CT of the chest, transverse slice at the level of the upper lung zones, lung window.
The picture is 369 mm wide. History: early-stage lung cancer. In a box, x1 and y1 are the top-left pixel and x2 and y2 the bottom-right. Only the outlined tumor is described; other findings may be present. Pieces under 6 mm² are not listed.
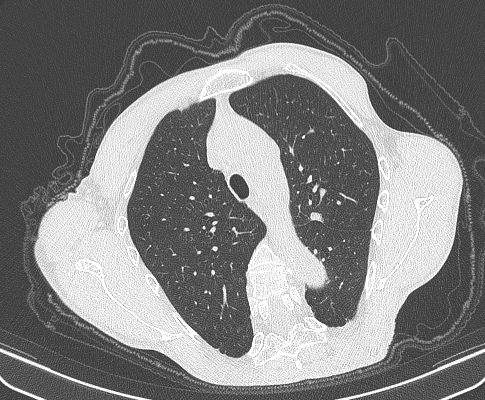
On this image: A nodule is seen within the upper left lung, with aerated lung around it; it measures about 1.4 x 1.2 cm here. Location on the image: x1=308 y1=210 x2=324 y2=223.
Conclusion: In keeping with the known early-stage lung cancer.